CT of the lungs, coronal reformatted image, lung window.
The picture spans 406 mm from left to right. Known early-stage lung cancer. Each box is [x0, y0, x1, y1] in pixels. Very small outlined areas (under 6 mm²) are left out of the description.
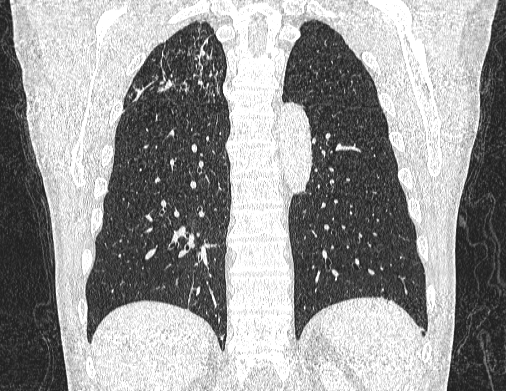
Lesion in the lower right lung, about 7 by 2 mm in this plane. Only the margin of the tumor lies in this plane. Location on the image: [199, 249, 200, 257].